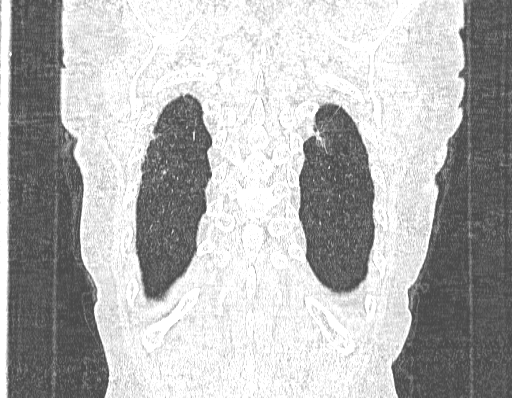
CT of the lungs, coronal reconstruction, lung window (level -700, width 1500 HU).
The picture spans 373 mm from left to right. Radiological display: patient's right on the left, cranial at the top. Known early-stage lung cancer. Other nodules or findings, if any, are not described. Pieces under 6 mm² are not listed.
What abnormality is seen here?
A nodule is seen in the left lung; it measures about 15 x 12 mm here. This plane passes near the tumor's edge.